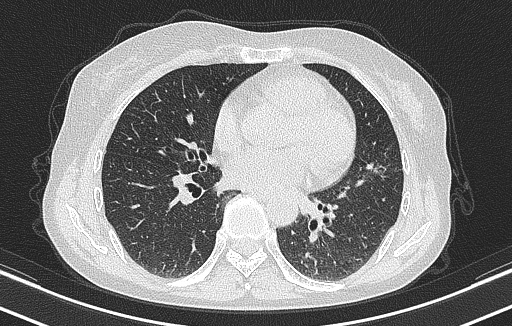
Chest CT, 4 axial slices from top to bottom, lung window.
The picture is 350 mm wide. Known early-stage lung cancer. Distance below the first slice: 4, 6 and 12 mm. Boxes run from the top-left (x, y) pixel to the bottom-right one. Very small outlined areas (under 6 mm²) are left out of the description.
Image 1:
This slice shows a nodule in the lower left lung, surrounded by aerated lung, about 10 by 8 mm. Position: (366, 163) to (380, 173).
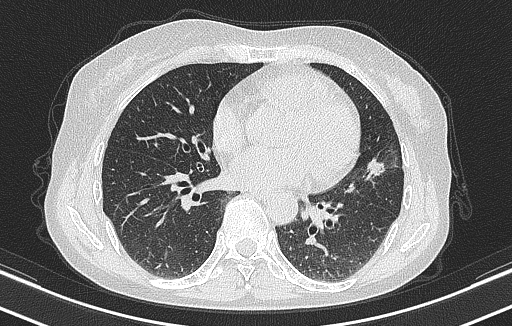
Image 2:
At this level it is about 14 by 12 mm. Position: (366, 158) to (384, 176).
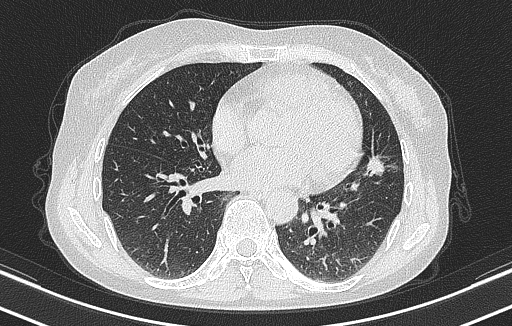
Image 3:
At this level it is about 1.6 x 1.4 cm.
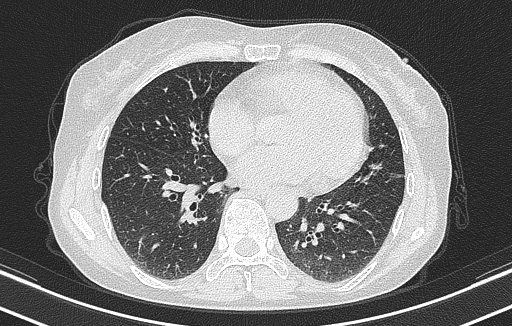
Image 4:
It measures about 9 x 7 mm on this slice. This slice lies near the lower end of the tumor. It lies within (370, 164) to (378, 174).
Summary: The solid nodule measures 16 by 14 mm at its widest and spans 15 mm craniocaudally. In keeping with the known early-stage lung cancer.